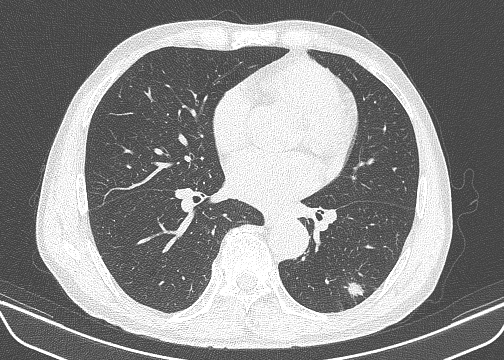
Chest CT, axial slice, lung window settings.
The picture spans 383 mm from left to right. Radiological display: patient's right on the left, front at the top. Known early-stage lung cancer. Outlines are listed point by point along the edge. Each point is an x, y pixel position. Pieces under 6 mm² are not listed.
- Findings: There is a solid nodule in the left lung, surrounded by aerated lung, posteriorly, measuring about 18 by 13 mm on this slice.
- Position: Its outline runs through 349,280 358,282 363,286 362,289 364,291 364,295 361,298 357,298 354,296 351,297 349,295 350,293 349,289 348,288 346,289 344,287 344,285.
- Impression: In keeping with the known early-stage lung cancer.